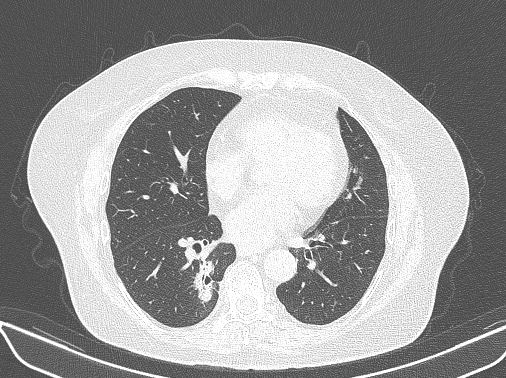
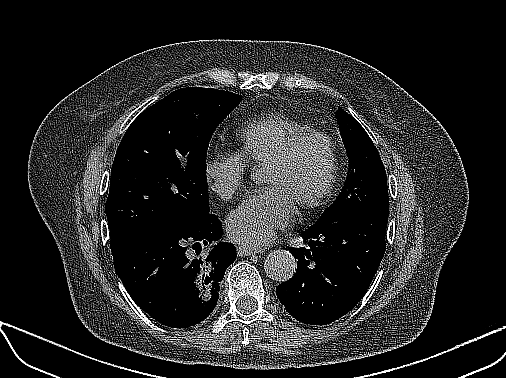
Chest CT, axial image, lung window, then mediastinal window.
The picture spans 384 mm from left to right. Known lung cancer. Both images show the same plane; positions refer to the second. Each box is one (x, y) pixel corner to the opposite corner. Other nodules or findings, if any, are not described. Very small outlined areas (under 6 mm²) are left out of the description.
Findings: A solid mass is seen within the right lung, posteriorly; it measures about 32 by 17 mm here. It lies within (193, 261) to (214, 302).
Conclusion: In keeping with the known lung cancer.